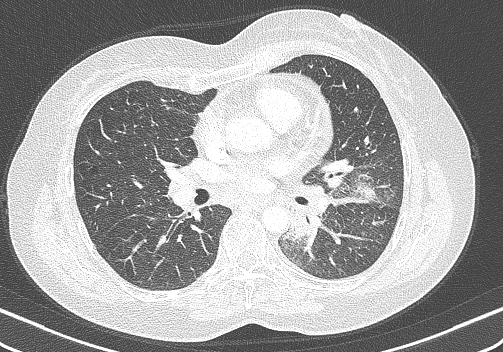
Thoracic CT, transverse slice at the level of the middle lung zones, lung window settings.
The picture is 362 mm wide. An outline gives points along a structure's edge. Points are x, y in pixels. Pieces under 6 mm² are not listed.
- Findings: A lesion is seen within the mid left lung, toward the back; it measures about 2.7 x 2.0 cm here.
- Position: Its edge follows (297, 212) (304, 214) (306, 217) (308, 213) (311, 213) (313, 218) (313, 223) (310, 232) (311, 234) (303, 236) (299, 243) (292, 244) (288, 240) (287, 226) (290, 217).
- Impression: Concerning for primary lung cancer.